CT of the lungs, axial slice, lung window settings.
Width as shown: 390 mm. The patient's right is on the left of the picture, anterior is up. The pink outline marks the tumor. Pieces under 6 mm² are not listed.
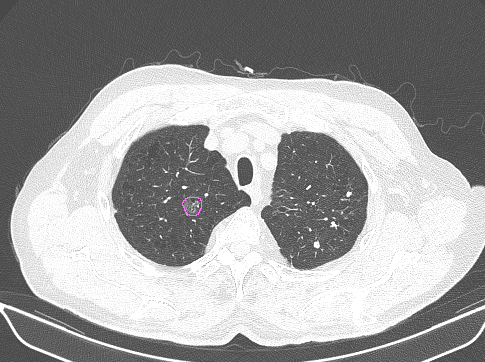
Findings: There is a pure ground-glass nodule in the upper right lung, surrounded by aerated lung, measuring about 1.5 x 1.5 cm on this slice.
IMPRESSION: Suspicious for primary lung cancer.